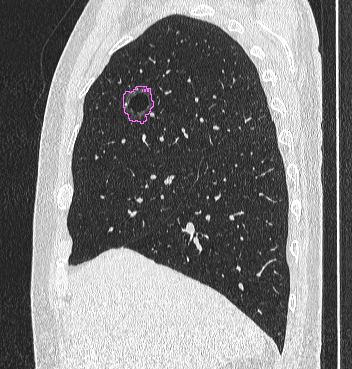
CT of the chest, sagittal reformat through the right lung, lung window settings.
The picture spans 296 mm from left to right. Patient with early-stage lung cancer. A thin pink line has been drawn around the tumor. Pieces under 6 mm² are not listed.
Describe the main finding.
This plane shows a mass within the right lung, with aerated lung around it, about 31 x 26 mm. This is the known early-stage lung cancer.